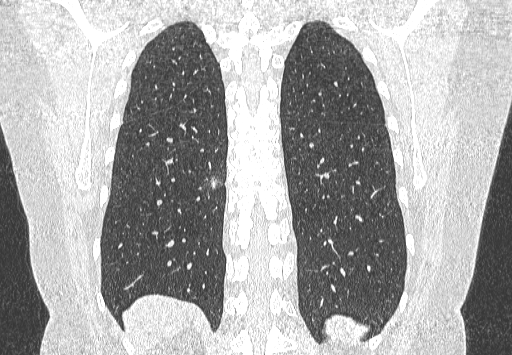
Thoracic CT, coronal reformatted image, lung window.
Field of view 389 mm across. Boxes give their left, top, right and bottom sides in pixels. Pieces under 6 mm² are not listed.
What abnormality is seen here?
This plane shows a nodule in the right lung, about 8 by 7 mm. This plane passes near the tumor's edge.
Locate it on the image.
Its bounding box is left=211, top=178, right=219, bottom=187.